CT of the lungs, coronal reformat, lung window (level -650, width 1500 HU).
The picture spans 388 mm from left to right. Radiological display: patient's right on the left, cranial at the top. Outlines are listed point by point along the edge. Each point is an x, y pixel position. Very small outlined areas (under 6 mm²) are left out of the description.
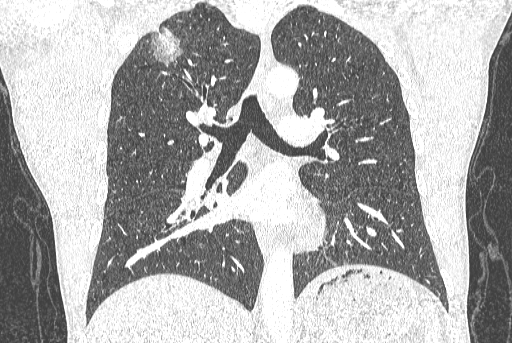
A mass is seen within the upper right lung, with aerated lung around it; it measures about 33 x 26 mm here. Its edge follows 160,26 170,26 172,33 176,34 176,36 180,38 180,43 185,48 184,52 178,57 174,64 170,64 168,68 163,62 157,62 155,60 152,49 152,34 154,34 160,28. Concerning for primary lung cancer.